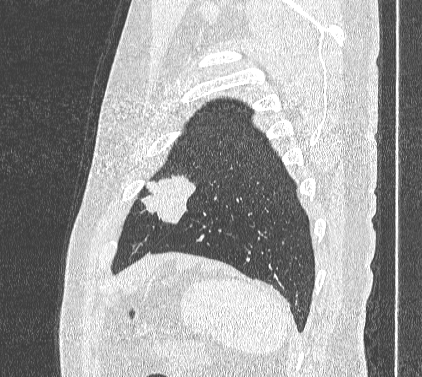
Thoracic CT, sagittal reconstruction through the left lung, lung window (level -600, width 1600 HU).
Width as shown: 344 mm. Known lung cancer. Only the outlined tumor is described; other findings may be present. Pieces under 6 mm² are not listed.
This plane shows a solid mass within the left lung, with aerated lung around it, about 4.6 x 4.2 cm. This is the known lung cancer.